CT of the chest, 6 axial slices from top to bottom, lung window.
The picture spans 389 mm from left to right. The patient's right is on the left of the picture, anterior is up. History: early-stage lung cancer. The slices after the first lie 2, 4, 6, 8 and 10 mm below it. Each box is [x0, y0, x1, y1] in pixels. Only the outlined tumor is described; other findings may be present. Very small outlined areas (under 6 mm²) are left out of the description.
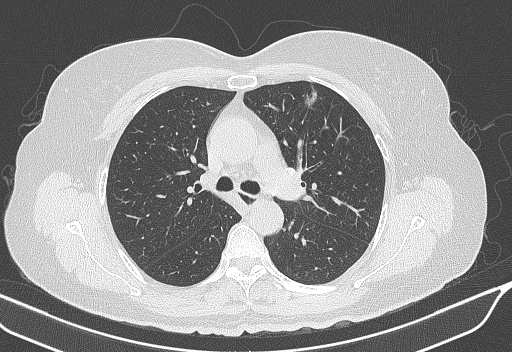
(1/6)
This slice shows a nodule within the left lung, with aerated lung around it, toward the front, about 12 x 10 mm. It lies within [303, 92, 316, 106].
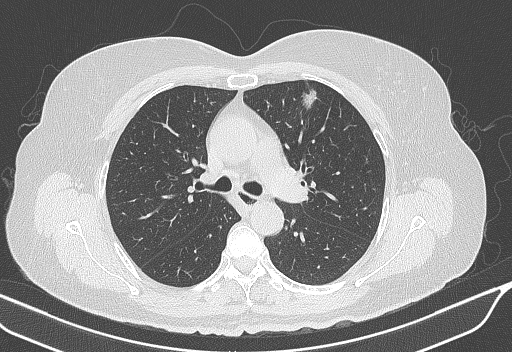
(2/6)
There is a nodule in the mid left lung, surrounded by aerated lung, toward the front, measuring about 15 by 13 mm on this slice. Its bounding box is [300, 88, 316, 107].
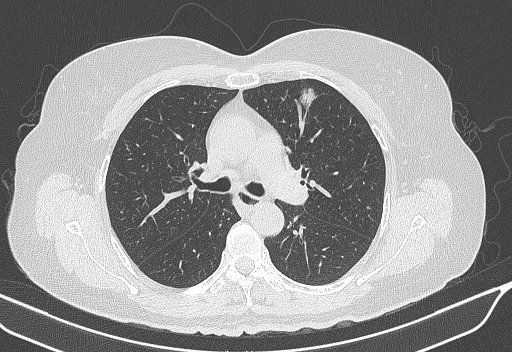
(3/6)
At this level it is about 17 by 13 mm. Its bounding box is [298, 87, 315, 108].
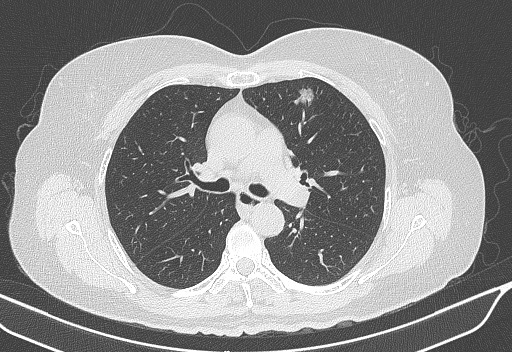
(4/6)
It measures about 1.5 x 1.5 cm on this slice. Position: [297, 88, 314, 107].
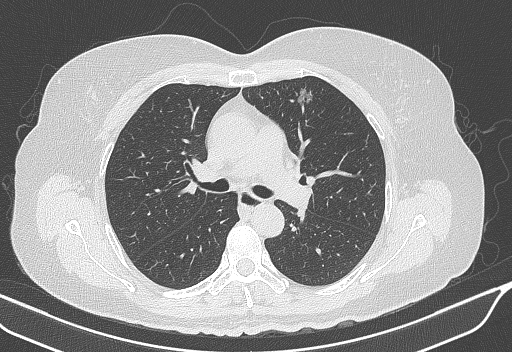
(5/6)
At this level it is about 13 x 11 mm. It lies within [297, 89, 312, 104].
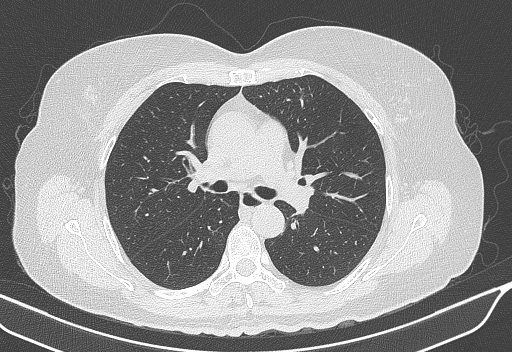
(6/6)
It measures about 11 by 9 mm on this slice. It lies within [299, 91, 308, 103].
Summary: The nodule measures 17 x 13 mm at its widest and spans 14 mm craniocaudally. This is the known early-stage lung cancer.